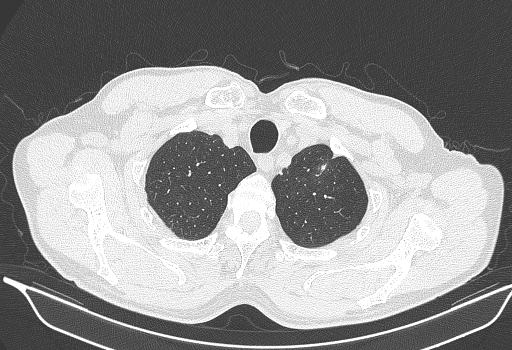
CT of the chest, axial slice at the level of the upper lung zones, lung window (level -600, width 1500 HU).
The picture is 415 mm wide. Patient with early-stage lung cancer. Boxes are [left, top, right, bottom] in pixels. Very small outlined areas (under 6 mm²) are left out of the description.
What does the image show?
There is a nodule within the upper left lung, with aerated lung around it, measuring about 4 x 4 mm on this slice. This slice lies near the upper end of the tumor.
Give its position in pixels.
It lies within [319, 165, 322, 169].